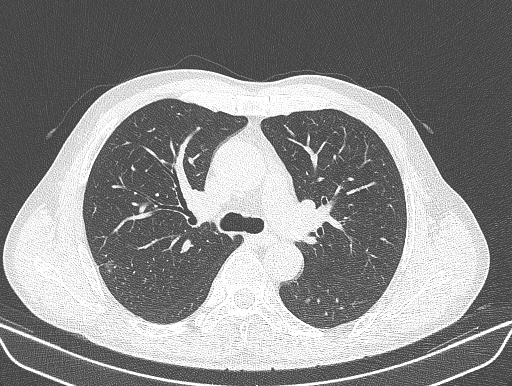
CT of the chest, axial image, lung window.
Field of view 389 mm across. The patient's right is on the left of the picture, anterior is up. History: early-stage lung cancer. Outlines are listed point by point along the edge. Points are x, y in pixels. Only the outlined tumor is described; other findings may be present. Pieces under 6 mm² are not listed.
This slice shows a nodule within the right lung, with aerated lung around it, toward the back, about 13 x 10 mm. Its outline runs through 110,262 113,262 117,266 119,266 121,269 118,271 116,269 111,268 110,269 112,272 109,274 107,272 108,270 106,268 106,265. In keeping with the known early-stage lung cancer.